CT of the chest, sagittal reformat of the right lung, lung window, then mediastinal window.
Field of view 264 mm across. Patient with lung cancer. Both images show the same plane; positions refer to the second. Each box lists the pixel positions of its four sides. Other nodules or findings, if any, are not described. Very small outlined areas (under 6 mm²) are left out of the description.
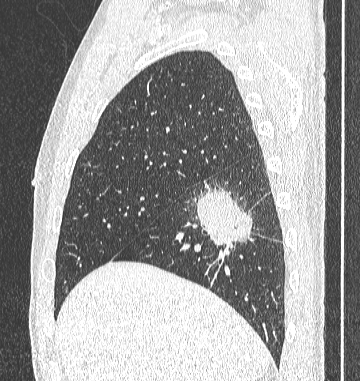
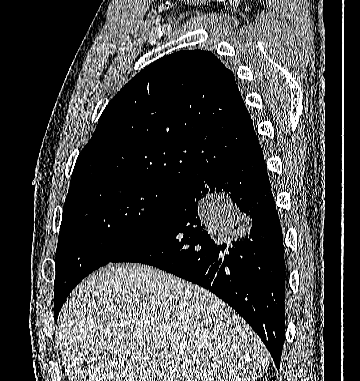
Solid mass within the right lung, with aerated lung around it, posteriorly, about 48 x 37 mm in this plane. It has a median density of about 30 HU. Location on the image: left=195, top=187, right=251, bottom=245. This is the known lung cancer.